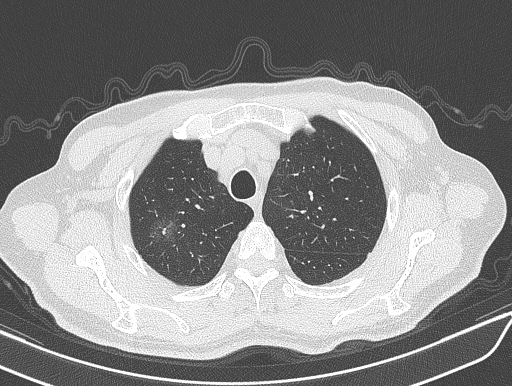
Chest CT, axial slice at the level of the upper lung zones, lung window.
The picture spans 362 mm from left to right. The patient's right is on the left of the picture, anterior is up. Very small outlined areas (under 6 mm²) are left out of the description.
{"findings": "This slice shows a nodule within the upper right lung, with aerated lung around it, about 24 x 22 mm.", "impression": "Primary lung cancer should be considered."}